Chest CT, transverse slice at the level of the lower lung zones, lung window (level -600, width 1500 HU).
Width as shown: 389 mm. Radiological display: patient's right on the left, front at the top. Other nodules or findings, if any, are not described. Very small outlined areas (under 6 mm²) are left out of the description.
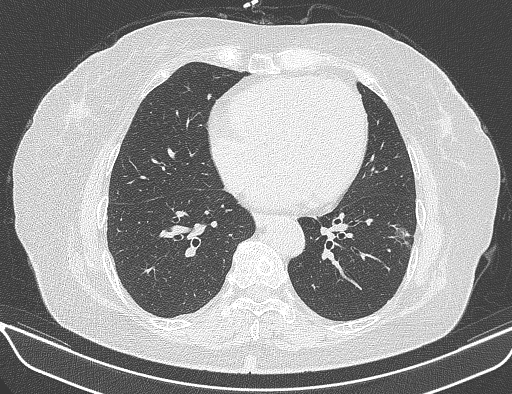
Nodule within the lower left lung, with aerated lung around it, about 1.8 x 1.2 cm in this plane. Primary lung cancer should be considered.